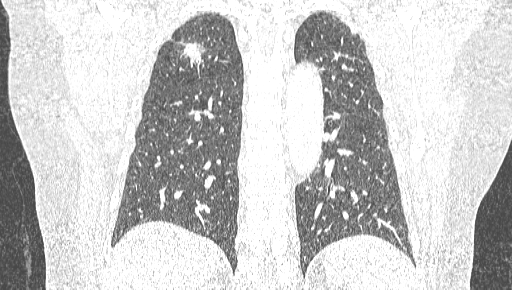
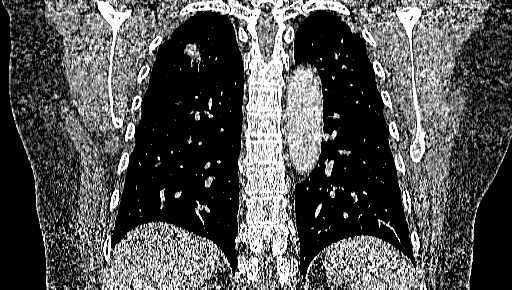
Chest CT, coronal reformatted image, lung window, then mediastinal window.
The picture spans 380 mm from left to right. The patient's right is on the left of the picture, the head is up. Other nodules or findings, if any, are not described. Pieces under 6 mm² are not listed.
Findings: Nodule within the upper right lung, with aerated lung around it, about 20 by 16 mm in this plane. It has a median density of about 70 HU.
Conclusion: Primary lung cancer should be considered.